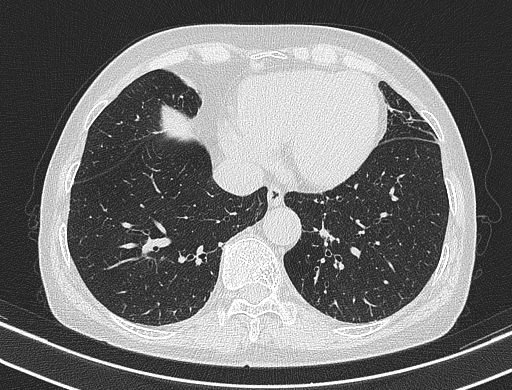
Chest CT, transverse slice at the level of the lower lung zones, lung window settings.
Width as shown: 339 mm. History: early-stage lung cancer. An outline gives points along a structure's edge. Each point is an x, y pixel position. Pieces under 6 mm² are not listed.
Description: A nodule is seen within the lower left lung, with aerated lung around it; it measures about 14 by 9 mm here. Its edge follows (320, 227) (325, 229) (328, 228) (331, 234) (336, 234) (336, 238) (334, 240) (325, 240) (321, 238) (318, 233).
IMPRESSION: In keeping with the known early-stage lung cancer.